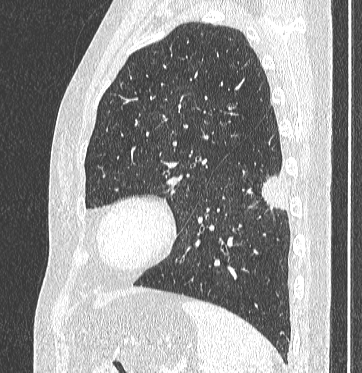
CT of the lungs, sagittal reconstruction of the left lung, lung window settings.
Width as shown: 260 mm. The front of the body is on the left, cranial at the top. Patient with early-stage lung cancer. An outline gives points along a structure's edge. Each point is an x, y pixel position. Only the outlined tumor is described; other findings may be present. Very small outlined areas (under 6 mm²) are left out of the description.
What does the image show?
This plane shows a solid lesion in the mid left lung, toward the back, about 2.9 x 2.4 cm. In keeping with the known early-stage lung cancer.
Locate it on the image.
Outline: 271,175 278,175 280,178 286,178 288,181 287,195 289,196 289,199 285,202 286,209 283,212 275,208 274,206 270,206 268,209 266,208 265,200 259,195 260,189 263,187 265,179 268,179.